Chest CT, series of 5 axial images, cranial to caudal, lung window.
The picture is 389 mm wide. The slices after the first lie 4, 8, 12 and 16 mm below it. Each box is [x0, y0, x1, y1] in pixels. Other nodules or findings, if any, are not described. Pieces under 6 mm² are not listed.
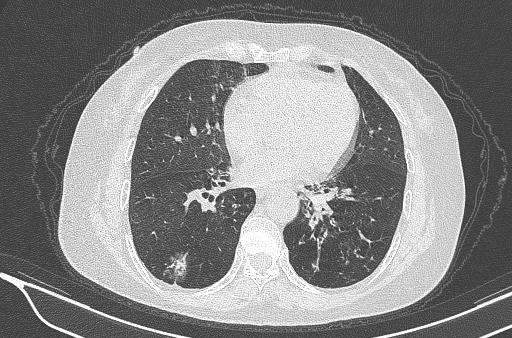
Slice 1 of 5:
There is a nodule within the right lung, with aerated lung around it, posteriorly, measuring about 18 x 15 mm on this slice. Its bounding box is [169, 254, 187, 276].
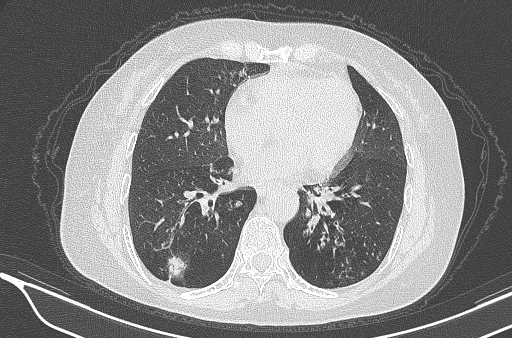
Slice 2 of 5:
The nodule measures about 1.6 x 1.5 cm here. It lies within [166, 256, 185, 274].
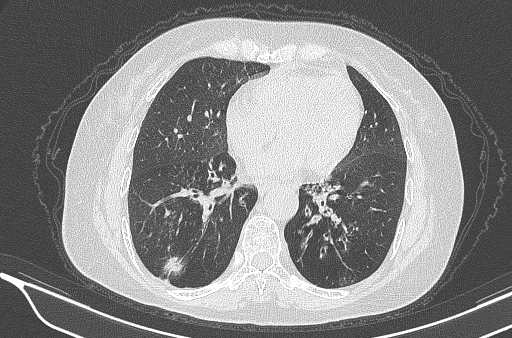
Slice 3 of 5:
There is a nodule in the lower right lung, surrounded by aerated lung, posteriorly, measuring about 20 by 16 mm on this slice. Location on the image: [161, 256, 185, 274].
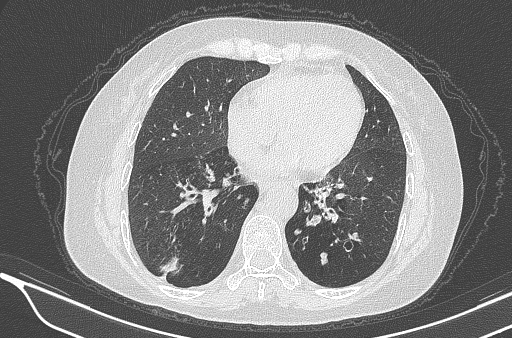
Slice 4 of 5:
The nodule measures about 17 x 12 mm here. It lies within [161, 256, 180, 272].
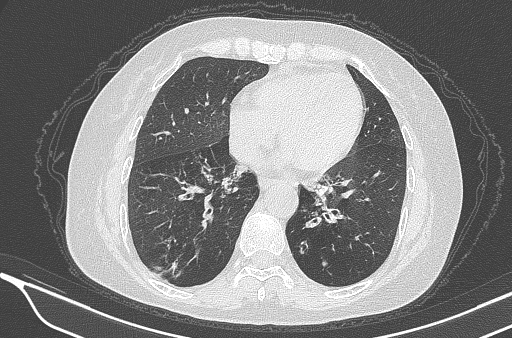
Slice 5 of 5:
The nodule measures about 10 x 6 mm here. The tumor is larger on the slices above. Location on the image: [169, 261, 176, 272].
Summary: Nodule measuring 1.8 x 1.5 cm on its widest slice and 21 mm from top to bottom, volume about 2.9 mL. Primary lung cancer should be considered.